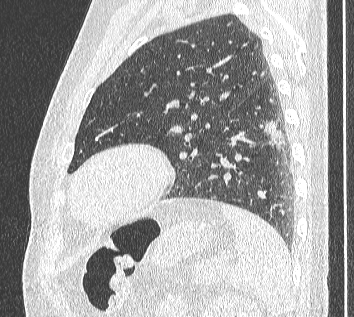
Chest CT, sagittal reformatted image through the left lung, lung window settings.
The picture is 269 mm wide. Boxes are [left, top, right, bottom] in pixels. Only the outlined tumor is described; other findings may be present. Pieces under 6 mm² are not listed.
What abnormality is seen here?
A solid nodule is seen in the mid left lung, toward the back; it measures about 24 by 13 mm here. Primary lung cancer should be considered.
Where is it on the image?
Location on the image: [263, 118, 284, 144].